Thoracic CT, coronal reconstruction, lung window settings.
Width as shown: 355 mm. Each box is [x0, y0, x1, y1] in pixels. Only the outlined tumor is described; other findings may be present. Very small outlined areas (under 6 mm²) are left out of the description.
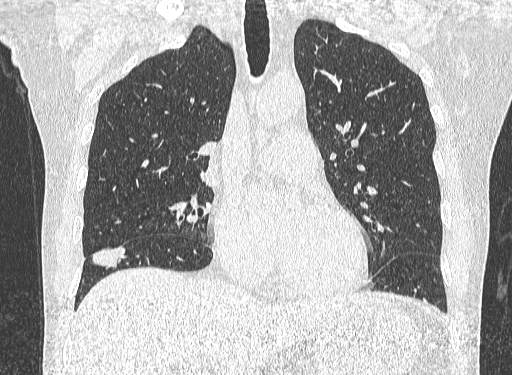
FINDINGS: A solid nodule is seen within the lower right lung, with aerated lung around it; it measures about 23 x 18 mm here. Its bounding box is [93, 247, 124, 270].
Conclusion: Concerning for primary lung cancer.